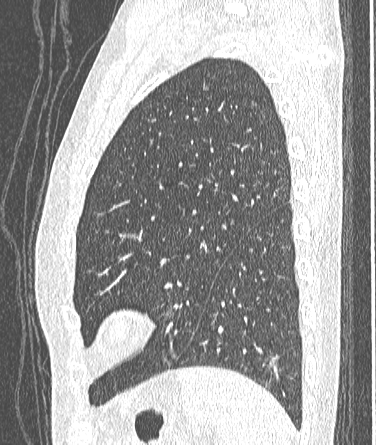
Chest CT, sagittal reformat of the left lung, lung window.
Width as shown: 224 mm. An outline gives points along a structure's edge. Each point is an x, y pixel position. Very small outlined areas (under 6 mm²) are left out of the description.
On this image: A nodule is seen within the lower left lung, with aerated lung around it, toward the back; it measures about 12 x 9 mm here. Its edge follows (271, 353) (278, 354) (277, 370) (273, 370) (272, 372) (265, 367) (266, 358).
IMPRESSION: Concerning for primary lung cancer.